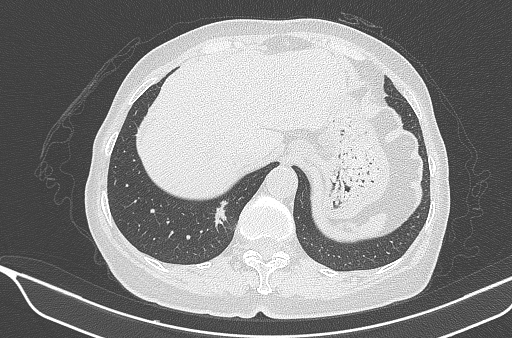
CT of the lungs, transverse slice, lung window.
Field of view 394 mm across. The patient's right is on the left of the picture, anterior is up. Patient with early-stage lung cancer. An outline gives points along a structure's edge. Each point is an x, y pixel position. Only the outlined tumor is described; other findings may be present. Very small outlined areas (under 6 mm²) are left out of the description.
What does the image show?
A solid nodule is seen in the lower right lung, posteriorly; it measures about 2.0 x 1.0 cm here. In keeping with the known early-stage lung cancer.
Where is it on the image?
Its edge follows 221,201 224,201 228,206 225,209 226,210 225,222 221,225 218,225 215,222 216,220 215,213.